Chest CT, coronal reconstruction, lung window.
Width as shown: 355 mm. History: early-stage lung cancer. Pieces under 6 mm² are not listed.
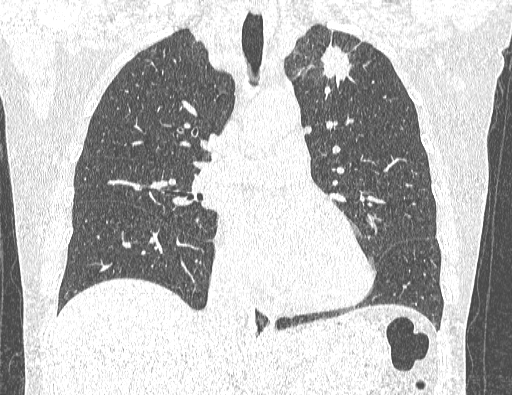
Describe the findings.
A solid nodule is seen in the upper left lung, surrounded by aerated lung; it measures about 28 x 22 mm here. In keeping with the known early-stage lung cancer.